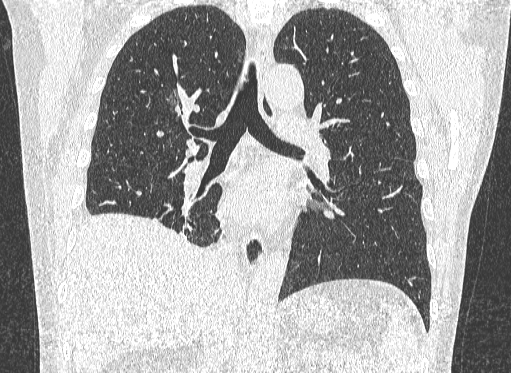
Thoracic CT, coronal reformatted image, lung window (level -600, width 1500 HU).
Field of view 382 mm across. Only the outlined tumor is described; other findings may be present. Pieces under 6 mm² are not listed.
{"findings": "This plane shows a nodule within the right lung, about 26 x 16 mm.", "impression": "Suspicious for primary lung cancer."}